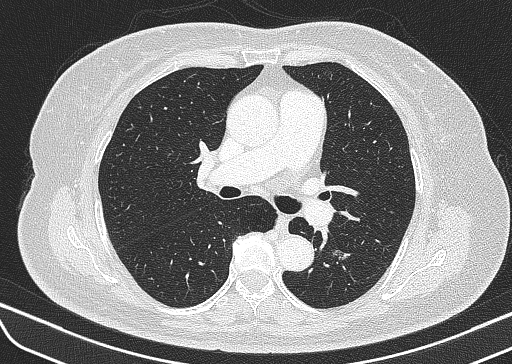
Thoracic CT, transverse slice, lung window settings.
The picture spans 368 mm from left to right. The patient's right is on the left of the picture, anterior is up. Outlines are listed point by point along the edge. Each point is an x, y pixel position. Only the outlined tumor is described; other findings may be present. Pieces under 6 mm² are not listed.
FINDINGS: Nodule within the mid left lung, with aerated lung around it, toward the back, about 15 by 8 mm in this plane. The tumor is larger on the slices below. Outline: 337,250 340,250 343,254 345,252 349,252 351,253 352,256 349,259 344,258 340,260 333,255 333,252.